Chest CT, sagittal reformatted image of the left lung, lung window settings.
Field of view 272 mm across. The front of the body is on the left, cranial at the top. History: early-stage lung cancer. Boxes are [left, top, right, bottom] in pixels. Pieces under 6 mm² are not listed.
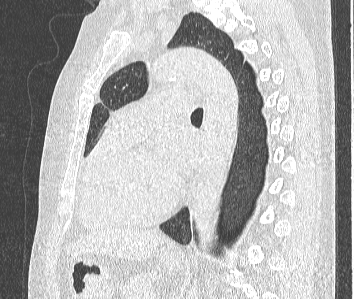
Nodule in the upper left lung, about 11 x 8 mm in this plane. Its bounding box is [197, 38, 207, 47]. This is the known early-stage lung cancer.